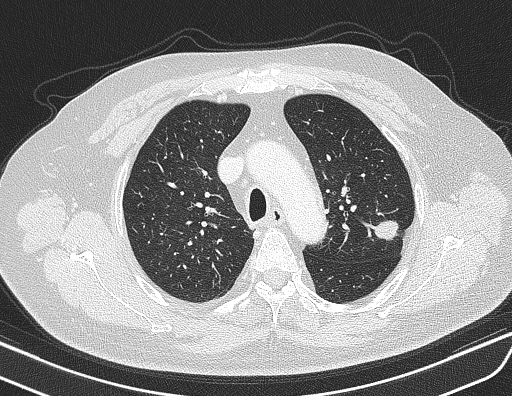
CT of the chest, axial image through the upper lungs, lung window settings.
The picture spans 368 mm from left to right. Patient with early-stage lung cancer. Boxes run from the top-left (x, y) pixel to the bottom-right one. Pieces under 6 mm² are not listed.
FINDINGS: Solid nodule in the upper left lung, surrounded by aerated lung, about 18 x 16 mm in this plane. It lies within (375, 220) to (398, 239).
IMPRESSION: In keeping with the known early-stage lung cancer.